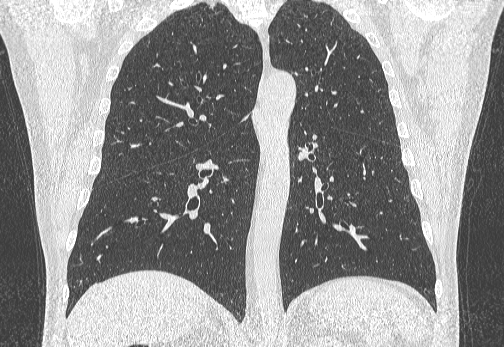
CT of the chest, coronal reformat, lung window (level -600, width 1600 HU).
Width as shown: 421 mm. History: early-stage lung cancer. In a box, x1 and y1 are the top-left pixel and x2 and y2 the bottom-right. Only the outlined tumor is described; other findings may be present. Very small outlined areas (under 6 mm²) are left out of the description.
This plane shows a nodule in the upper right lung, about 8 by 7 mm. Only the margin of the tumor lies in this plane. Location on the image: x1=208 y1=4 x2=215 y2=12.